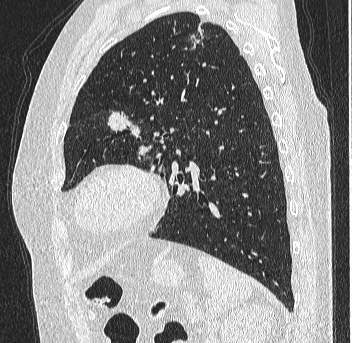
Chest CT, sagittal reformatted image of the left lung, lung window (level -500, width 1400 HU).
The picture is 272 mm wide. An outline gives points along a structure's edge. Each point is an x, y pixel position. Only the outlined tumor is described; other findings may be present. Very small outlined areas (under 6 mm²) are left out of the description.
Description: This plane shows a solid nodule in the mid left lung, surrounded by aerated lung, toward the front, about 24 by 19 mm. Its edge follows (115, 109) (122, 109) (124, 114) (128, 114) (128, 117) (131, 119) (135, 127) (134, 131) (131, 131) (129, 129) (126, 131) (112, 131) (109, 129) (107, 123) (108, 118) (109, 115) (111, 113) (112, 114).
Conclusion: Concerning for primary lung cancer.